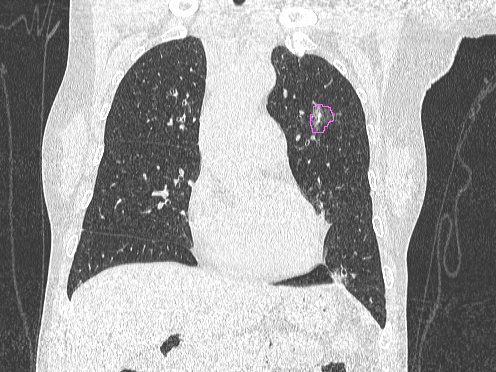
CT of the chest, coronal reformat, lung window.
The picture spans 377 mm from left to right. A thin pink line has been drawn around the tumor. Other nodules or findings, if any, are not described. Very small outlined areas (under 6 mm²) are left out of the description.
Nodule in the left lung, surrounded by aerated lung, about 22 x 17 mm in this plane. Concerning for primary lung cancer.